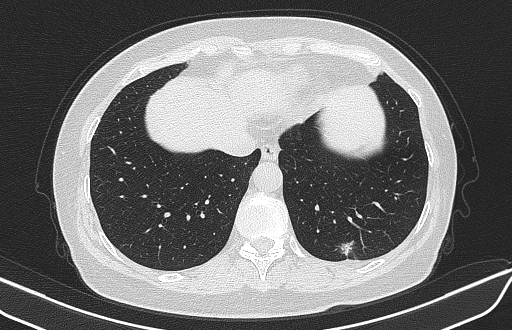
CT of the lungs, axial slice at the level of the lower lung zones, lung window.
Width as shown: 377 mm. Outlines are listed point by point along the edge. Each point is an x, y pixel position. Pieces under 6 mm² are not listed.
On this image: This slice shows a solid nodule within the lower left lung, with aerated lung around it, posteriorly, about 13 by 9 mm. Its outline runs through 349,241 354,242 354,245 351,247 352,251 349,254 343,254 341,252 341,249 345,247 344,243.
Summary: Concerning for primary lung cancer.